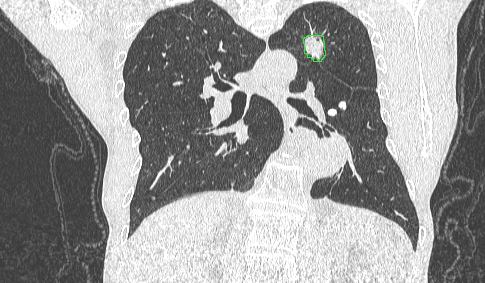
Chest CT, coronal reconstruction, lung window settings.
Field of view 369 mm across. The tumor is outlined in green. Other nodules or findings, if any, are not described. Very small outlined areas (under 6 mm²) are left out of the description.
Description: There is a nodule in the upper left lung, surrounded by aerated lung, measuring about 21 by 17 mm on this plane.
IMPRESSION: Suspicious for primary lung cancer.